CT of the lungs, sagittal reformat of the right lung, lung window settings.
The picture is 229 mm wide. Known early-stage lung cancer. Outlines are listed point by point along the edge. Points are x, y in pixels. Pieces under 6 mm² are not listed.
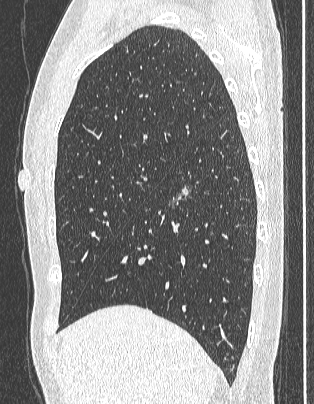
- Findings: A nodule is seen in the mid right lung, surrounded by aerated lung; it measures about 24 x 14 mm here.
- Position: Its edge follows (186, 182) (192, 186) (190, 198) (188, 202) (180, 202) (178, 206) (173, 210) (170, 207) (170, 205) (167, 203) (167, 201) (171, 198) (171, 196) (175, 192) (180, 192) (182, 186).
- Impression: In keeping with the known early-stage lung cancer.